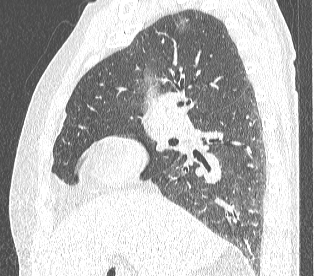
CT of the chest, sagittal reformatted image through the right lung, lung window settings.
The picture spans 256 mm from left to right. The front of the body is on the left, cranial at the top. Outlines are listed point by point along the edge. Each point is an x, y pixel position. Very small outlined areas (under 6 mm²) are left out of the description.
Pure ground-glass nodule within the upper right lung, with aerated lung around it, about 1.8 x 1.4 cm in this plane. Outline: (180, 17) (189, 17) (190, 18) (190, 26) (188, 31) (184, 31) (182, 35) (177, 35) (176, 32) (173, 30) (173, 27) (175, 25) (175, 22) (177, 23) (178, 18). Concerning for primary lung cancer.